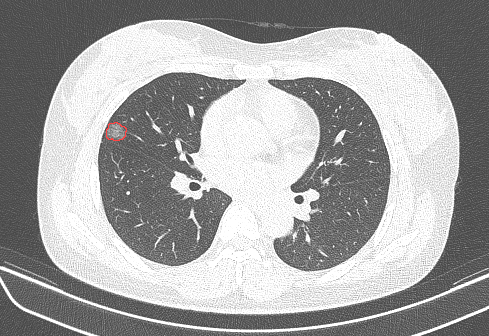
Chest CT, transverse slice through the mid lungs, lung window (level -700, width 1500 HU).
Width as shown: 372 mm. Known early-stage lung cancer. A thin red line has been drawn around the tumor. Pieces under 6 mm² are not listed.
On this image: This slice shows a nodule within the mid right lung, toward the front, about 1.5 x 1.4 cm.
IMPRESSION: In keeping with the known early-stage lung cancer.